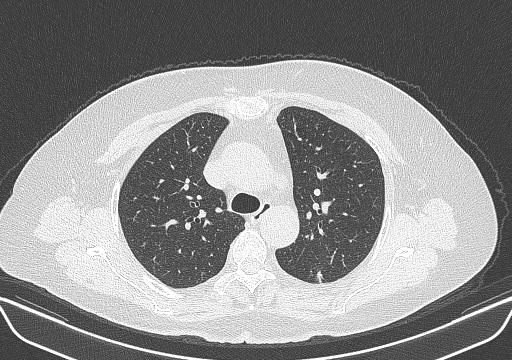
CT of the lungs, axial image at the level of the upper lung zones, lung window settings.
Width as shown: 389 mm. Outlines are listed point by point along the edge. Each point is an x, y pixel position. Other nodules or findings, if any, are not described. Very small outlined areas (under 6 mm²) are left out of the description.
Description: A nodule is seen in the upper left lung, posteriorly; it measures about 1.3 x 1.0 cm here. Its outline runs through 322,267 327,270 329,273 327,275 325,274 324,275 325,278 323,280 320,278 316,281 314,278.
IMPRESSION: Concerning for primary lung cancer.